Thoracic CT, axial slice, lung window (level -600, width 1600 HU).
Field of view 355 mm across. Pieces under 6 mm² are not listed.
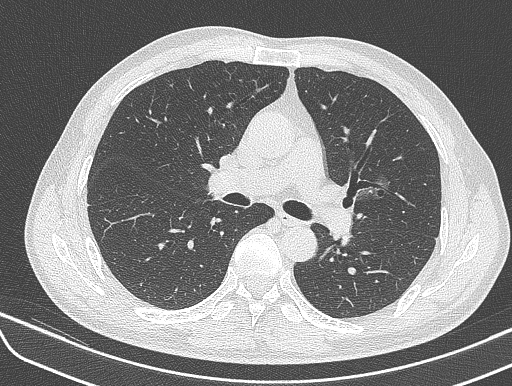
This slice shows a pure ground-glass nodule within the mid left lung, with aerated lung around it, about 23 x 16 mm. Primary lung cancer should be considered.